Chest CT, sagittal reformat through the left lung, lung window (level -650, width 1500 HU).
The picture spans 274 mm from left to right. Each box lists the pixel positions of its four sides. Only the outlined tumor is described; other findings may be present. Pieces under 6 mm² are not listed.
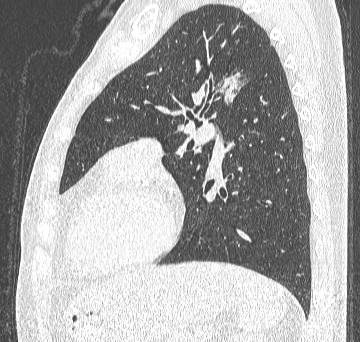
Findings: Nodule within the upper left lung, with aerated lung around it, toward the back, about 28 by 16 mm in this plane. Location on the image: left=220, top=70, right=245, bottom=103.
IMPRESSION: Concerning for primary lung cancer.